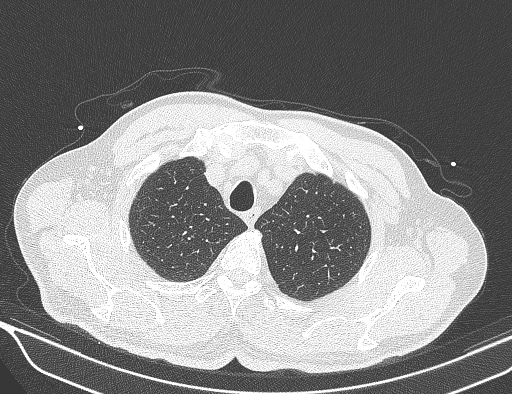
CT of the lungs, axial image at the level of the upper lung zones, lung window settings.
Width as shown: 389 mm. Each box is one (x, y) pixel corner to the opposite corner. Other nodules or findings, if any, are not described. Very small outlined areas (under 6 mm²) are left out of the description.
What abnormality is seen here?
A nodule is seen within the upper left lung, with aerated lung around it; it measures about 4 x 3 mm here. The tumor is larger on the slices above.
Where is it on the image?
Its bounding box is (304, 223) to (306, 226).